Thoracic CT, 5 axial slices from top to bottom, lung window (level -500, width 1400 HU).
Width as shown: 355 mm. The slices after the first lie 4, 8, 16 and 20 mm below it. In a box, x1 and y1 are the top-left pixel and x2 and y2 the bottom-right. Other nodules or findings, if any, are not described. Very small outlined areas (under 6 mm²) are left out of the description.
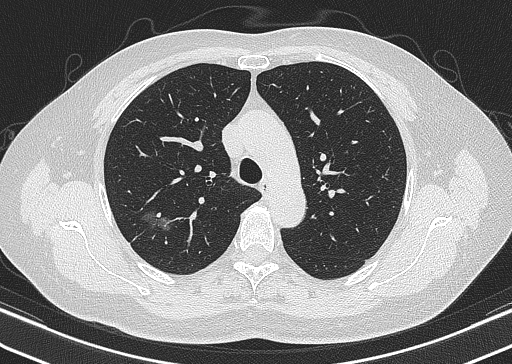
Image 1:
This slice shows a lesion in the upper right lung, surrounded by aerated lung, toward the back, about 22 x 15 mm. This slice lies near the upper end of the tumor. Its bounding box is x1=145 y1=211 x2=173 y2=231.
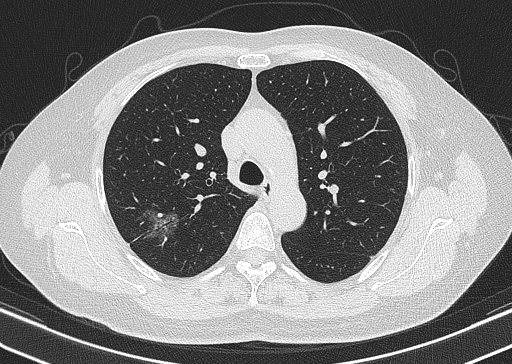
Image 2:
The lesion measures about 2.5 x 2.4 cm here. Position: x1=144 y1=210 x2=177 y2=238.
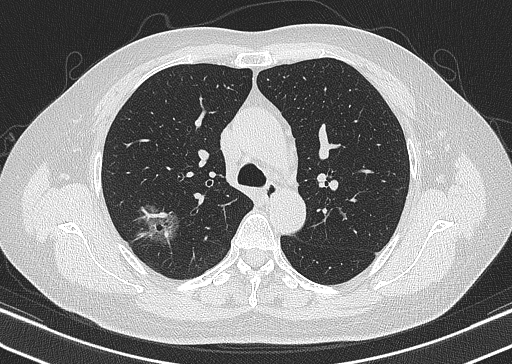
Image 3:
It measures about 32 x 28 mm on this slice. Location on the image: x1=141 y1=207 x2=178 y2=242.
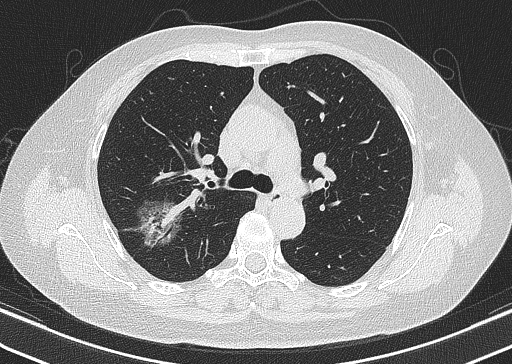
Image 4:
There is a mass in the right lung, surrounded by aerated lung, toward the back, measuring about 36 by 34 mm on this slice. It lies within x1=137 y1=200 x2=180 y2=246.
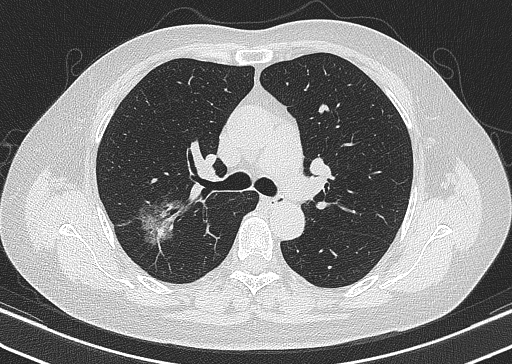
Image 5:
At this level it is about 3.8 x 3.0 cm. Its bounding box is x1=140 y1=200 x2=187 y2=244.
Conclusion: The mass measures 36 x 34 mm at its widest and spans 31 mm craniocaudally. Primary lung cancer should be considered.